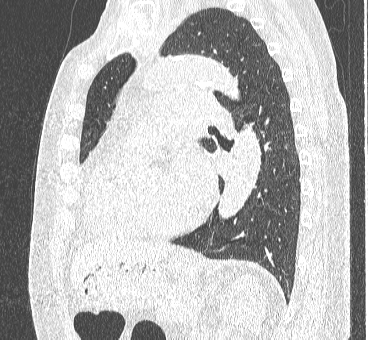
Thoracic CT, sagittal reconstruction through the left lung, lung window settings.
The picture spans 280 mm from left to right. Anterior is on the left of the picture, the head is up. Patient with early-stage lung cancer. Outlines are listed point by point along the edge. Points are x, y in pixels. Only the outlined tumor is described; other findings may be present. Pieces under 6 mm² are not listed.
{"findings": "This plane shows a nodule within the upper left lung, about 12 by 6 mm.", "position": "179,29 182,30 183,32 182,34 183,41 180,44 176,41 176,32.", "impression": "In keeping with the known early-stage lung cancer."}